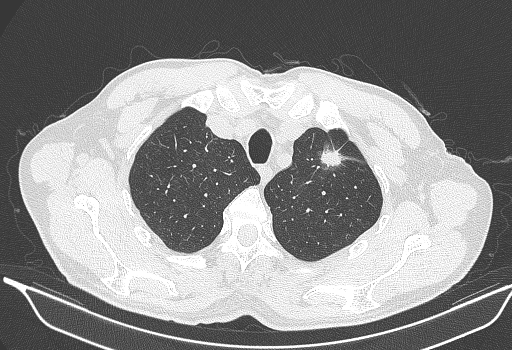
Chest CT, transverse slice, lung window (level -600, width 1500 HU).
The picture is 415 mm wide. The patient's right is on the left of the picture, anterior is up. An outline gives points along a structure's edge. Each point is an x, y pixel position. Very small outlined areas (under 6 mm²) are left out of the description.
FINDINGS: There is a solid nodule in the upper left lung, surrounded by aerated lung, measuring about 23 x 21 mm on this slice. Its edge follows 327,145 330,146 332,151 336,149 341,154 340,156 342,162 339,165 340,168 338,170 332,170 330,168 327,170 323,170 321,169 320,162 316,159 316,157 320,153 322,148.
Impression: Primary lung cancer should be considered.